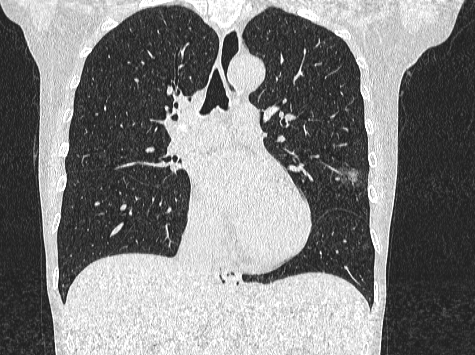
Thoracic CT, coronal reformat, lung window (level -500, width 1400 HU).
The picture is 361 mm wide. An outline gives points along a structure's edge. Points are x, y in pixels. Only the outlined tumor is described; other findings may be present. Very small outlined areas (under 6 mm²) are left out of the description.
- Findings: A nodule is seen within the mid left lung, with aerated lung around it; it measures about 22 x 15 mm here.
- Position: 340,167 360,168 360,174 356,181 343,183 336,182 334,179 335,174.
- Impression: Suspicious for primary lung cancer.